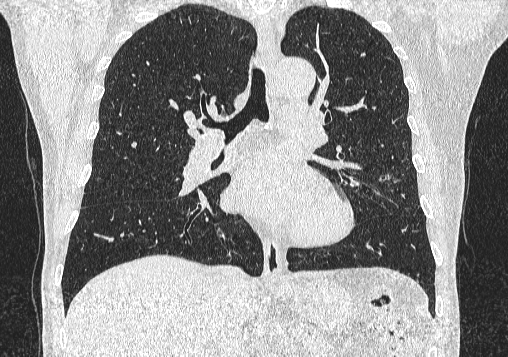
CT of the chest, coronal reformatted image, lung window settings.
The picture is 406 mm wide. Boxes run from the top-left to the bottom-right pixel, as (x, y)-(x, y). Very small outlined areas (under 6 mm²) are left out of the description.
{"findings": "A nodule is seen within the mid left lung, with aerated lung around it; it measures about 14 by 11 mm here.", "position": "(380, 174)-(396, 186).", "impression": "Suspicious for primary lung cancer."}